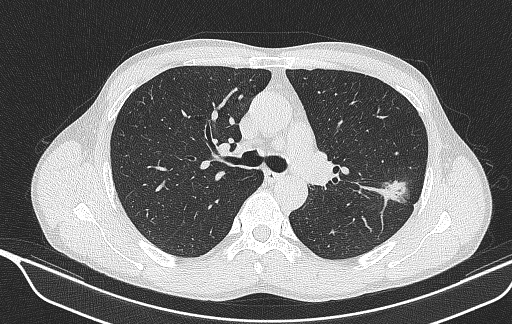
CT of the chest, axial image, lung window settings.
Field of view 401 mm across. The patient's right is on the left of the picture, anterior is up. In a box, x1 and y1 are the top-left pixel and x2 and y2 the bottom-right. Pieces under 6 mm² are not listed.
FINDINGS: Nodule in the left lung, surrounded by aerated lung, about 24 by 20 mm in this plane. Position: x1=381 y1=180 x2=408 y2=203.
IMPRESSION: Concerning for primary lung cancer.